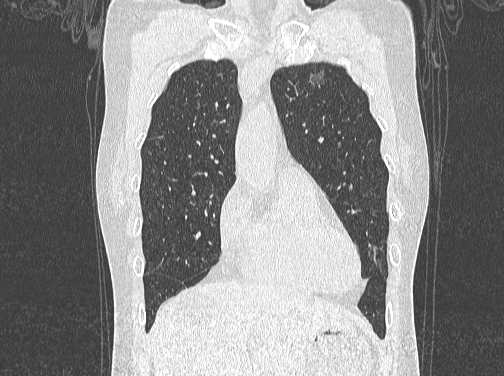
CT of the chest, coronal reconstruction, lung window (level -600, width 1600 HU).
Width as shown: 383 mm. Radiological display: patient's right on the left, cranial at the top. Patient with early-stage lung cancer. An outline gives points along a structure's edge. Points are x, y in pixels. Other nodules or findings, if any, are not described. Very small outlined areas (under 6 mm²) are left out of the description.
On this image: Ground-glass nodule in the upper left lung, surrounded by aerated lung, about 17 by 14 mm in this plane. Outline: 316,70 325,70 325,75 323,78 322,85 310,85 310,72 315,72.
Conclusion: This is the known early-stage lung cancer.